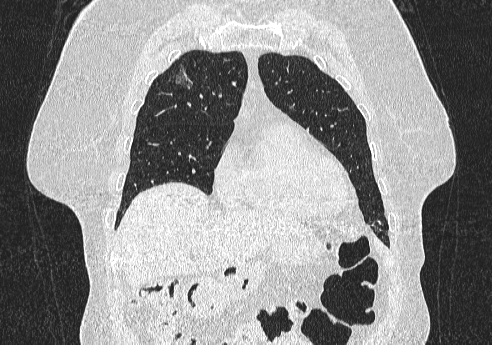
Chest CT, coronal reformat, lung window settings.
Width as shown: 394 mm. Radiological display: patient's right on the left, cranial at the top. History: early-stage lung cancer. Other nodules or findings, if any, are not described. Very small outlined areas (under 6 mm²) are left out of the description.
This plane shows a pure ground-glass nodule within the upper right lung, with aerated lung around it, about 27 x 22 mm. This is the known early-stage lung cancer.